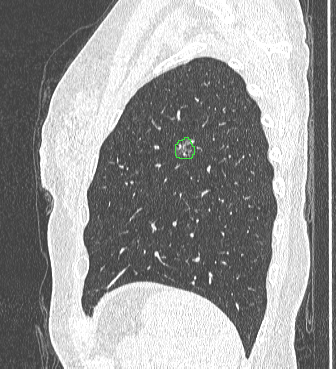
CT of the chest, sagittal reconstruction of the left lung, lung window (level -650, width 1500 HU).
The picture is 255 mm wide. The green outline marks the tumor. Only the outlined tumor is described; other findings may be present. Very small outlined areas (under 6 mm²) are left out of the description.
- Findings: There is a pure ground-glass nodule in the mid left lung, surrounded by aerated lung, measuring about 16 x 15 mm on this plane.
- Impression: Suspicious for primary lung cancer.